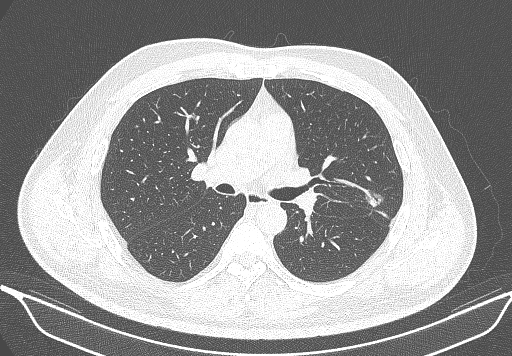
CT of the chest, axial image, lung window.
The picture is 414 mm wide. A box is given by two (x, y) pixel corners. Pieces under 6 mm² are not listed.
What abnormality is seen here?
This slice shows a nodule in the mid left lung, surrounded by aerated lung, about 17 by 13 mm. Suspicious for primary lung cancer.
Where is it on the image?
Its bounding box is (365, 189)-(383, 206).